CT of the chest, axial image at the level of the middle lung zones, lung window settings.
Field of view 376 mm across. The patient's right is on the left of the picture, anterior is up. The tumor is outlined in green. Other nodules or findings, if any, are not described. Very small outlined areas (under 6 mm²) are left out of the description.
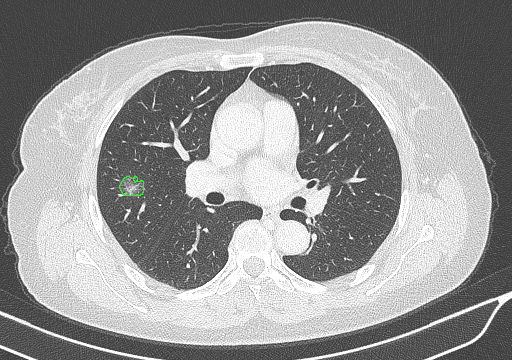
Description: This slice shows a nodule within the mid right lung, with aerated lung around it, about 1.7 x 1.5 cm.
IMPRESSION: Primary lung cancer should be considered.